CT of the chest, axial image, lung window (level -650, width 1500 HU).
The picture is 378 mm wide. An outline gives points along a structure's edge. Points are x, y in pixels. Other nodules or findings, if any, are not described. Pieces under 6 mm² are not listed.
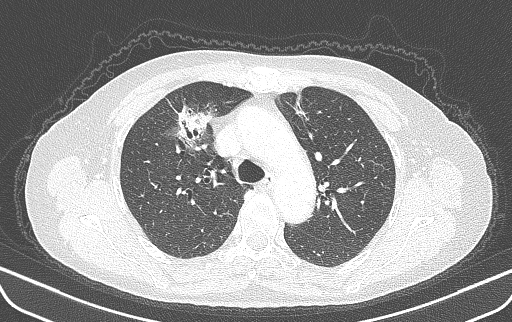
{"findings": "There is a mass within the right lung, with aerated lung around it, anteriorly, measuring about 34 by 32 mm on this slice.", "position": "184,107 189,108 191,112 208,110 212,114 212,120 207,124 207,127 203,129 205,131 205,136 202,138 203,144 198,150 191,150 186,143 182,142 181,139 173,132 173,127 177,124 176,122 179,117 179,110.", "impression": "Primary lung cancer should be considered."}